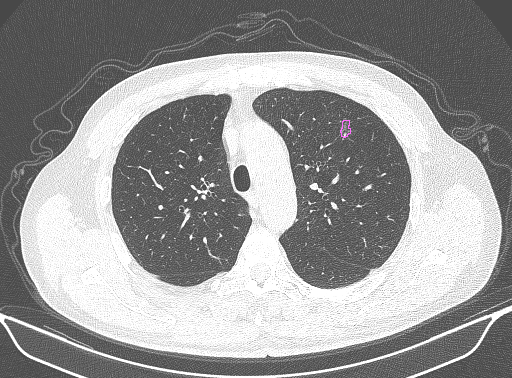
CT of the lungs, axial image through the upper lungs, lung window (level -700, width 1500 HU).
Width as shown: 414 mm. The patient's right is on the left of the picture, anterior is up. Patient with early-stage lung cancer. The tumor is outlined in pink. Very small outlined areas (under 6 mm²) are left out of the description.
A nodule is seen in the upper left lung, surrounded by aerated lung, toward the front; it measures about 13 x 8 mm here. In keeping with the known early-stage lung cancer.